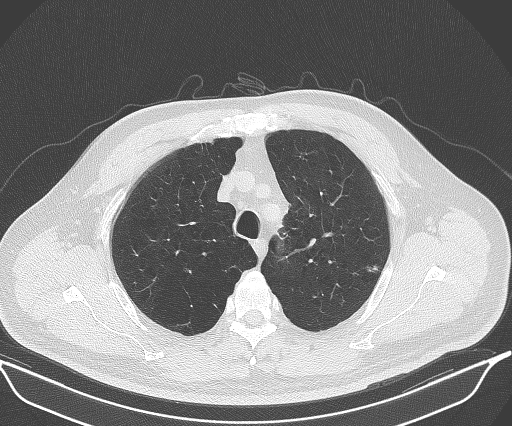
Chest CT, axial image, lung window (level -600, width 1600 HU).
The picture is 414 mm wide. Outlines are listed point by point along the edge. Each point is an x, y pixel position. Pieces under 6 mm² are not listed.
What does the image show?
There is a nodule in the upper left lung, surrounded by aerated lung, measuring about 10 by 9 mm on this slice. Suspicious for primary lung cancer.
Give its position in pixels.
Its edge follows (369, 264) (371, 265) (375, 264) (378, 267) (378, 270) (374, 271) (372, 273) (369, 272) (367, 270) (368, 268) (367, 266).